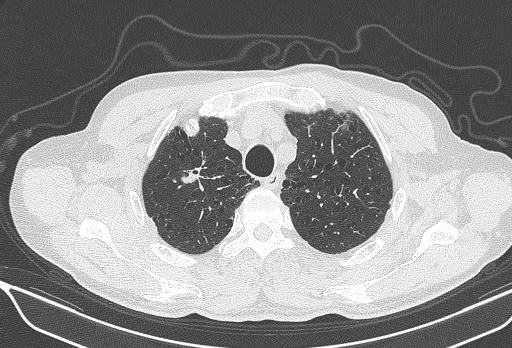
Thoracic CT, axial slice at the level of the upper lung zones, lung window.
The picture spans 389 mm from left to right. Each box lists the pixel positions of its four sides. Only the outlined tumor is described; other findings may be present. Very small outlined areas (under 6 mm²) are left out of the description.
There is a solid nodule within the upper right lung, with aerated lung around it, measuring about 18 x 13 mm on this slice. Its bounding box is left=181, top=167, right=201, bottom=183. Concerning for primary lung cancer.